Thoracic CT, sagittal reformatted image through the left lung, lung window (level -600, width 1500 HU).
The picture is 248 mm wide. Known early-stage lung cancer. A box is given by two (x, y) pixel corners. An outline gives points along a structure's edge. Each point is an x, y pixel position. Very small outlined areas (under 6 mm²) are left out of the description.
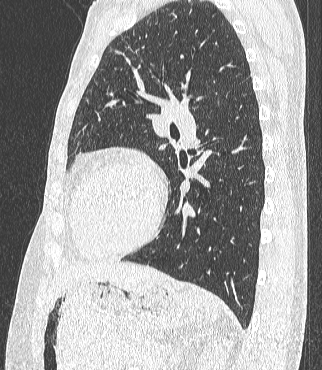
The outlined tumor is cut in three separate parts on this plane. The tumor lies within the upper left lung, with aerated lung around it, anteriorly. Part 1 measures about 11 x 8 mm. Part 2 measures about 6 x 5 mm. Part 3 measures about 5 x 4 mm. Only the margin of the tumor lies in this plane. Part 1. Its edge follows (115, 48) (119, 48) (123, 52) (125, 51) (125, 57) (117, 56) (114, 52). Part 2. Position: (133, 49)-(138, 55). Part 3. It lies within (134, 65)-(137, 70).